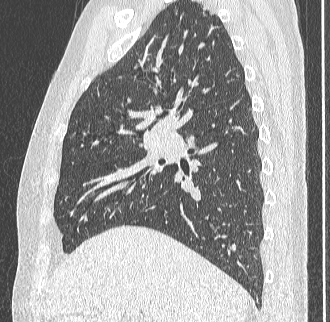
Thoracic CT, sagittal reformat through the right lung, lung window (level -600, width 1600 HU).
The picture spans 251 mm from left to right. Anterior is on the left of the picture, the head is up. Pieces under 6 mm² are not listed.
Findings: A nodule is seen in the upper right lung, anteriorly; it measures about 18 by 15 mm here.
Conclusion: Suspicious for primary lung cancer.